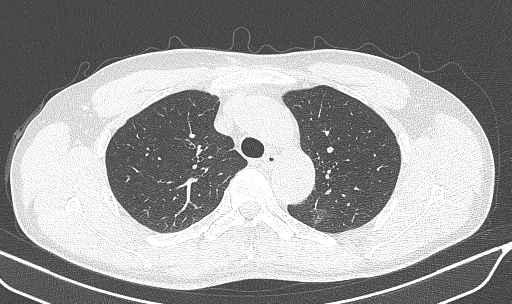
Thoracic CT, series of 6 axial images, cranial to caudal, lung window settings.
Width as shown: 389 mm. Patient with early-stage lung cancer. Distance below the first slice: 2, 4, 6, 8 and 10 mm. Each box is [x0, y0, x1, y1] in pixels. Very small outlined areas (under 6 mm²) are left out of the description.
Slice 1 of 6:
Nodule in the upper left lung, surrounded by aerated lung, posteriorly, about 14 by 9 mm in this plane. Position: [312, 208, 326, 222].
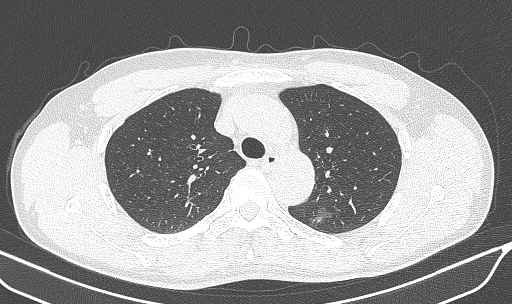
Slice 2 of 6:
The ground-glass nodule measures about 17 x 15 mm here. Its bounding box is [312, 206, 332, 223].
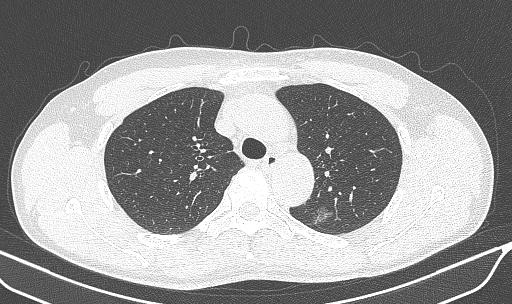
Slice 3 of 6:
The ground-glass nodule measures about 19 x 18 mm here. Location on the image: [310, 206, 333, 225].
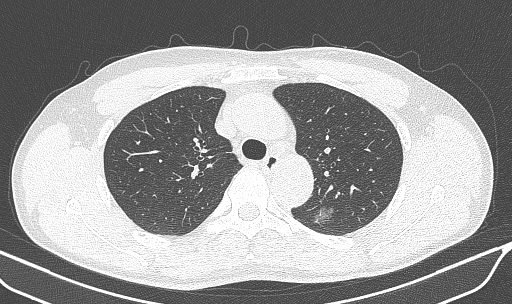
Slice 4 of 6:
At this level it is about 20 by 18 mm. Location on the image: [311, 205, 334, 226].
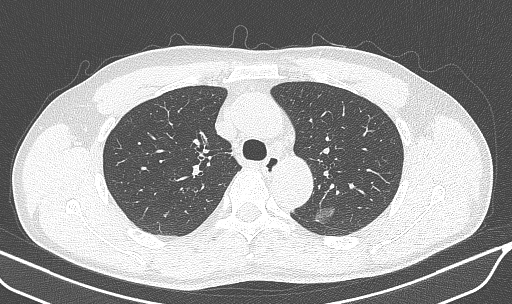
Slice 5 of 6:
A ground-glass nodule is seen in the left lung, surrounded by aerated lung, posteriorly; it measures about 20 by 15 mm here. Its bounding box is [312, 205, 334, 225].
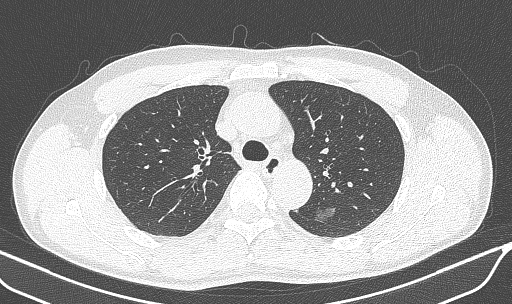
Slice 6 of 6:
The pure ground-glass nodule measures about 18 by 12 mm here. Its bounding box is [316, 206, 336, 222].
Impression: Pure ground-glass nodule measuring 2.0 x 1.8 cm on its widest slice and 17 mm from top to bottom, volume about 2.1 mL. This is the known early-stage lung cancer.